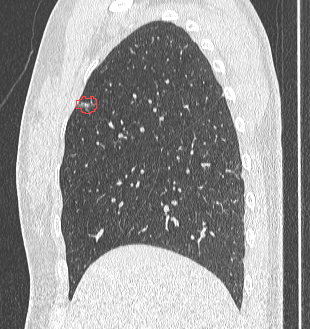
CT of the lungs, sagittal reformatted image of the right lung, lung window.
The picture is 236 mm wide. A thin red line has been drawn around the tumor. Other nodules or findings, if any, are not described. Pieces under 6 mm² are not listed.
Nodule within the right lung, anteriorly, about 15 x 13 mm in this plane. Concerning for primary lung cancer.